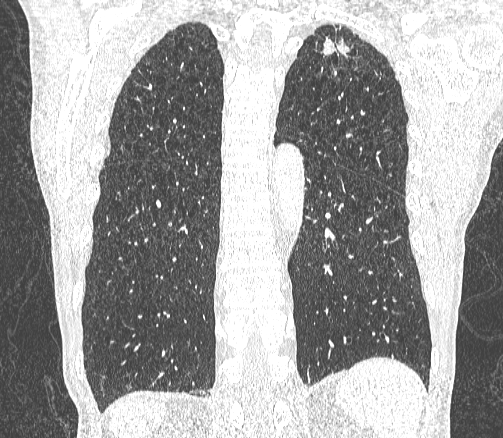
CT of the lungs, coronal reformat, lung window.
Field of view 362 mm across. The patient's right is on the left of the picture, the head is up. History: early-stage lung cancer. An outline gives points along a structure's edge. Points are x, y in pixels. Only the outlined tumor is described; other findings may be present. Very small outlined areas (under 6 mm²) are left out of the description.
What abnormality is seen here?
A nodule is seen in the upper left lung, surrounded by aerated lung; it measures about 19 by 17 mm here. In keeping with the known early-stage lung cancer.
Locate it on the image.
Its edge follows (328, 38) (333, 39) (336, 45) (338, 39) (343, 39) (344, 45) (347, 46) (346, 55) (344, 56) (341, 55) (338, 50) (337, 52) (335, 50) (332, 55) (326, 55) (324, 43) (325, 40).